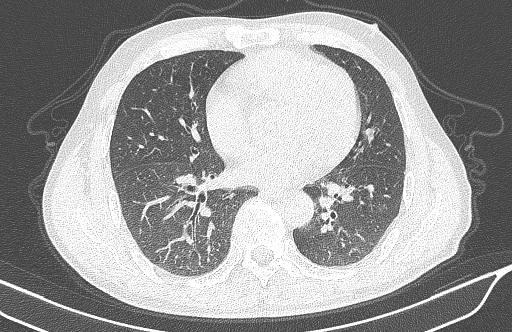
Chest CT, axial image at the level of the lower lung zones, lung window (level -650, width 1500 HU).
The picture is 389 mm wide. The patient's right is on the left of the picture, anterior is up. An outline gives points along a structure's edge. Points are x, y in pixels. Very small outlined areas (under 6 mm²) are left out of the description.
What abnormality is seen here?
A nodule is seen in the lower left lung, surrounded by aerated lung; it measures about 9 by 6 mm here. This slice lies near the lower end of the tumor.
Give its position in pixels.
Outline: 377,202 379,202 385,208 383,211 381,210 379,211 377,209 376,207.